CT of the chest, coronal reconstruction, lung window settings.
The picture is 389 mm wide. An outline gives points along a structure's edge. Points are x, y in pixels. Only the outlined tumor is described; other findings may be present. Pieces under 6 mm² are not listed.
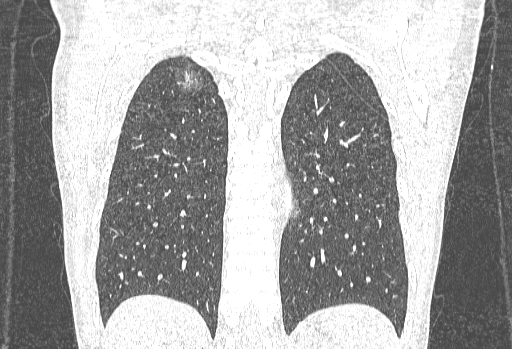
There is a nodule in the upper right lung, surrounded by aerated lung, measuring about 23 x 21 mm on this plane. Its edge follows 182,66 193,66 195,71 200,72 202,75 202,82 198,90 193,90 191,92 188,92 186,90 181,90 181,88 178,86 175,74 177,71 181,70. Concerning for primary lung cancer.